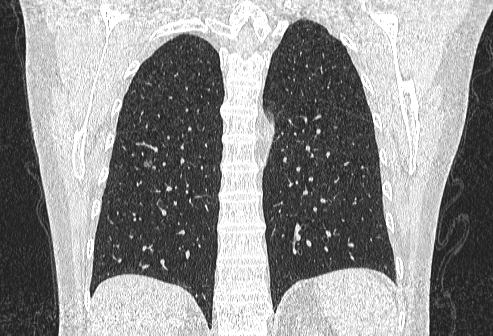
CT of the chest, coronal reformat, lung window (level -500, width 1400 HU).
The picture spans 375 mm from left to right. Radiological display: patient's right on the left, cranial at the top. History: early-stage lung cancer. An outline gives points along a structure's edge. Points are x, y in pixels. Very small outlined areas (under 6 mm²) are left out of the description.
A nodule is seen within the mid right lung, with aerated lung around it; it measures about 11 by 9 mm here. Its edge follows 145,157 151,157 153,159 155,166 153,165 150,166 148,164 145,166 143,163 145,160. In keeping with the known early-stage lung cancer.